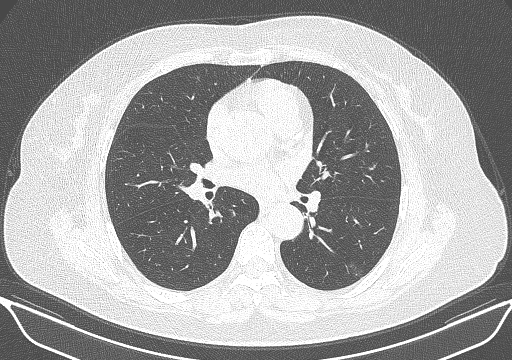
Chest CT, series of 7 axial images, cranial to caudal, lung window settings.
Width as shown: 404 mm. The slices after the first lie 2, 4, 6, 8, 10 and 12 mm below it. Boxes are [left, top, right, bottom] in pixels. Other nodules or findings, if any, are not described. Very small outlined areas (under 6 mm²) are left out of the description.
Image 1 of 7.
The outlined tumor is cut in two separate parts on this slice. The tumor lies in the mid left lung, surrounded by aerated lung, posteriorly. Part 1 measures about 11 by 8 mm. Part 2 measures about 4 x 3 mm. This slice lies near the upper end of the tumor. Part 1. Location on the image: [347, 267, 360, 275]. Part 2. Its bounding box is [349, 265, 352, 267].
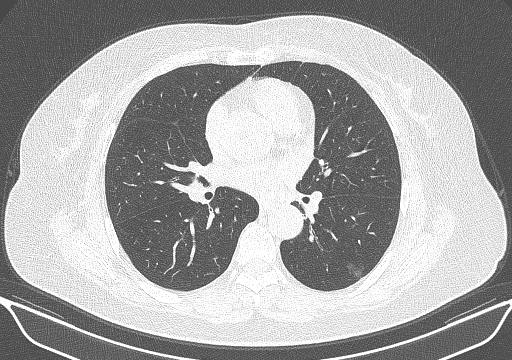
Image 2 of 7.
This slice shows a pure ground-glass nodule in the mid left lung, surrounded by aerated lung, toward the back, about 1.6 x 1.2 cm. It lies within [346, 262, 362, 278].
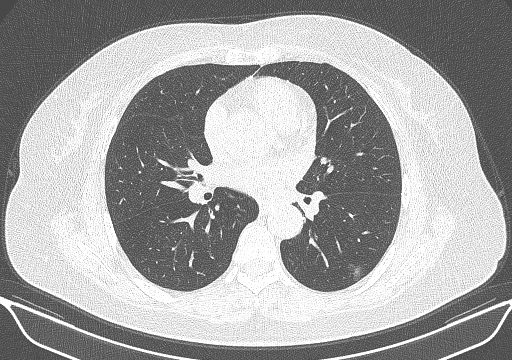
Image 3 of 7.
There is a ground-glass nodule within the mid left lung, posteriorly, measuring about 18 x 13 mm on this slice. Location on the image: [346, 261, 364, 280].
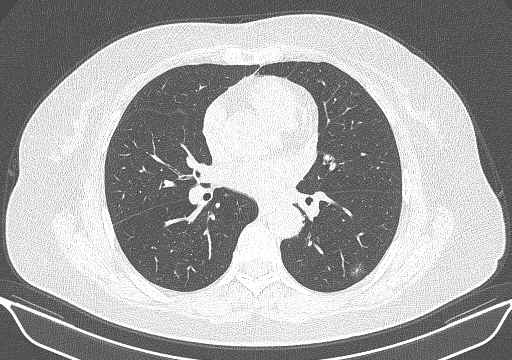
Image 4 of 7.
The outlined tumor is cut in two separate parts on this slice. The tumor lies in the mid left lung, posteriorly. Part 1 measures about 15 x 12 mm. Part 2 measures about 4 x 3 mm. Part 1. Its bounding box is [350, 261, 365, 278]. Part 2. Position: [347, 262, 350, 264].
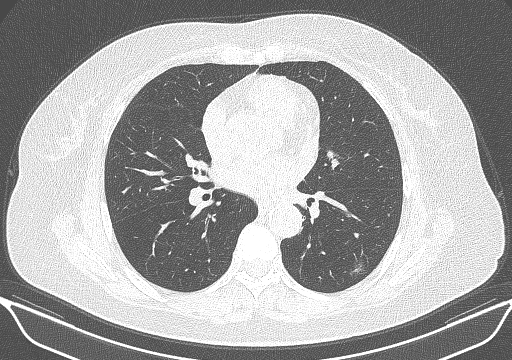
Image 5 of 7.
A pure ground-glass nodule is seen within the mid left lung, toward the back; it measures about 1.8 x 1.4 cm here. Location on the image: [349, 260, 365, 280].
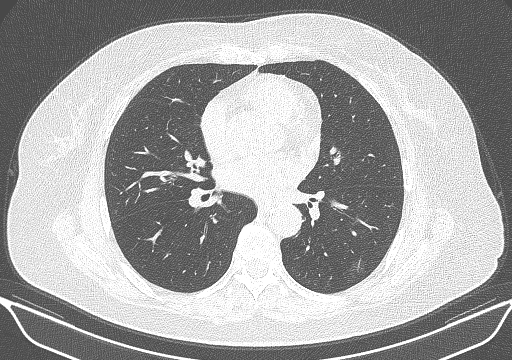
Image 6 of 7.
At this level it is about 20 by 16 mm. Location on the image: [347, 259, 366, 281].
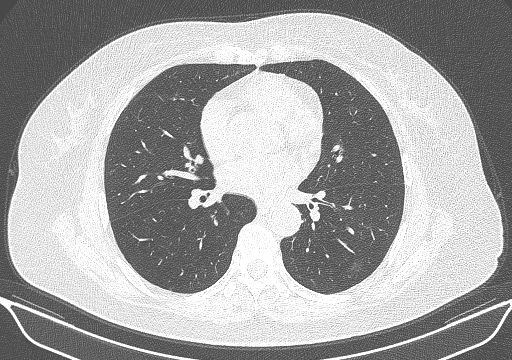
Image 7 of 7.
A ground-glass nodule is seen in the mid left lung, surrounded by aerated lung, toward the back; it measures about 18 by 15 mm here. Location on the image: [349, 261, 364, 279].
Summary: The ground-glass nodule measures 2.0 x 1.6 cm at its widest and spans 17 mm craniocaudally. Primary lung cancer should be considered.